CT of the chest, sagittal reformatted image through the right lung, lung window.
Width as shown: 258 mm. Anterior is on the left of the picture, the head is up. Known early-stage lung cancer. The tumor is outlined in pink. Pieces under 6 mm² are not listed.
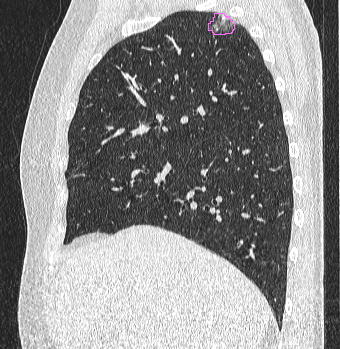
{"findings": "Nodule in the upper right lung, about 20 by 17 mm in this plane.", "impression": "This is the known early-stage lung cancer."}